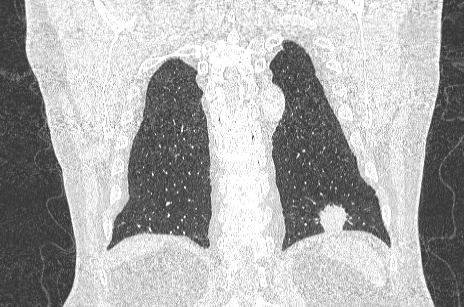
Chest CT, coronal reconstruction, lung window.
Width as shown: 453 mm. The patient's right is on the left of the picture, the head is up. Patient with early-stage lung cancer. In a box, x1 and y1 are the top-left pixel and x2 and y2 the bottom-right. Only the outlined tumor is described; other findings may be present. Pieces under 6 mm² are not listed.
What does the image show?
A solid mass is seen within the lower left lung; it measures about 3.2 x 3.1 cm here. This is the known early-stage lung cancer.
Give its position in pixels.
Location on the image: x1=318 y1=204 x2=347 y2=231.